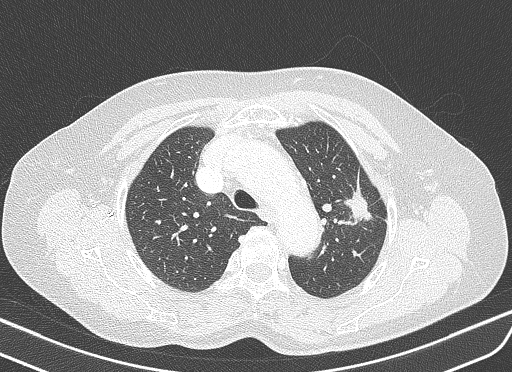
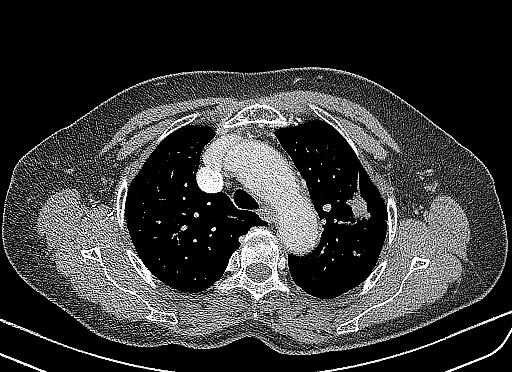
CT of the lungs, axial image through the upper lungs, shown in a lung window and a soft-tissue window.
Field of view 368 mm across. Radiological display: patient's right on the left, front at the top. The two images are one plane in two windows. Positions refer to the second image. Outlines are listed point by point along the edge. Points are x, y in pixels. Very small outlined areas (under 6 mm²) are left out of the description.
There is a solid nodule in the upper left lung, surrounded by aerated lung, measuring about 2.4 x 2.0 cm on this slice. It has a median attenuation of about 40 HU. Outline: 357,192 362,194 363,198 366,199 369,206 369,209 366,210 371,213 371,218 369,220 362,220 358,224 354,221 355,219 351,212 352,208 344,203 353,193. Suspicious for primary lung cancer.